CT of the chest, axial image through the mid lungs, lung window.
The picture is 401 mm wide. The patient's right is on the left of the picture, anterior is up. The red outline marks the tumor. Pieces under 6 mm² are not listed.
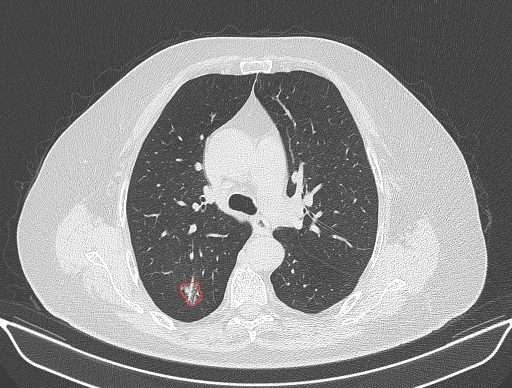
Description: This slice shows a nodule in the mid right lung, surrounded by aerated lung, posteriorly, about 18 by 16 mm.
Summary: Primary lung cancer should be considered.